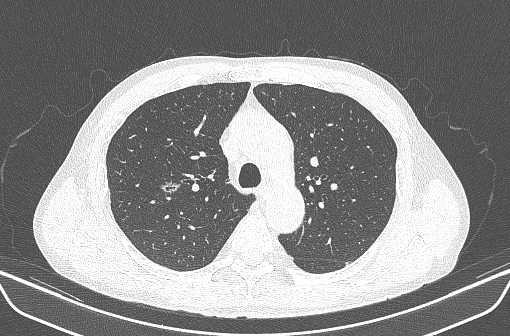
Thoracic CT, axial slice, lung window settings.
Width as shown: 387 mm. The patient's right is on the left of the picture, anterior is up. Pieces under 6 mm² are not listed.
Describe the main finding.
There is a nodule in the upper right lung, surrounded by aerated lung, measuring about 17 x 10 mm on this slice. Suspicious for primary lung cancer.